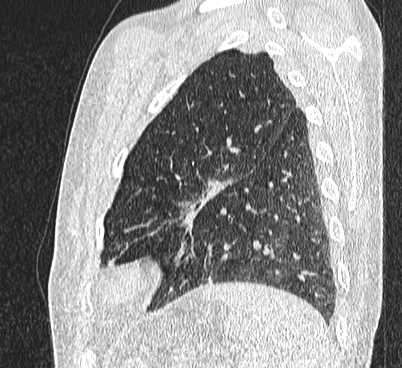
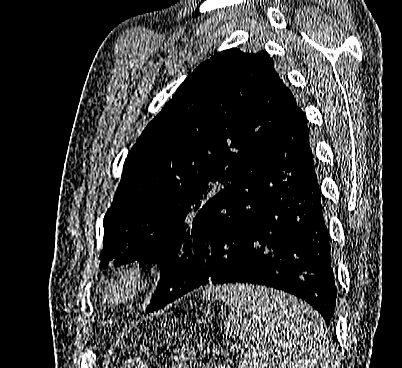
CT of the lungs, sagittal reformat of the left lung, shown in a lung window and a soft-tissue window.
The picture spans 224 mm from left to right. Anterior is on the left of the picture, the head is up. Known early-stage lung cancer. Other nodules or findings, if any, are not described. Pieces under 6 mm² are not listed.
On this image: Solid nodule within the left lung, with aerated lung around it, about 33 x 13 mm in this plane.
Summary: This is the known early-stage lung cancer.